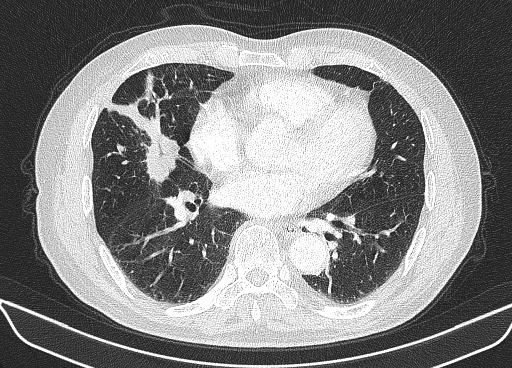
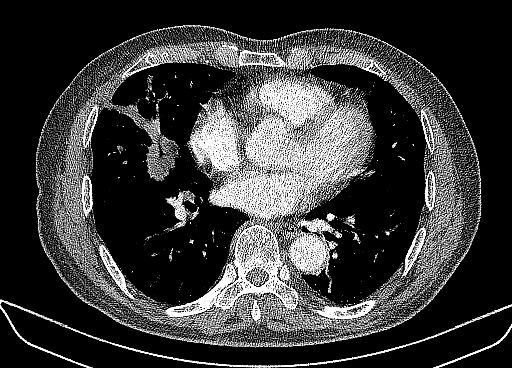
CT of the lungs, transverse slice, lung window, then mediastinal window.
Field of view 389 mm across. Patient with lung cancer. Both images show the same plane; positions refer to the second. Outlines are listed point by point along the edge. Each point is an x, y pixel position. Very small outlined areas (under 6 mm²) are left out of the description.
{"findings": "A solid mass is seen in the lower right lung, surrounded by aerated lung; it measures about 54 by 32 mm here.", "position": "138,117 156,118 158,125 164,130 163,133 169,135 170,140 175,142 179,149 178,164 171,168 173,175 168,181 162,177 150,181 144,172 143,158 149,154 151,144 147,133 141,132 135,123.", "impression": "In keeping with the known lung cancer."}